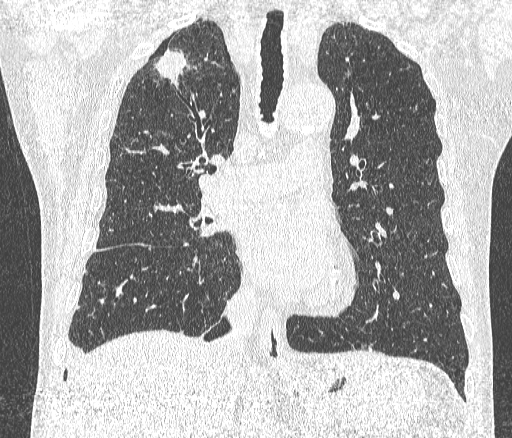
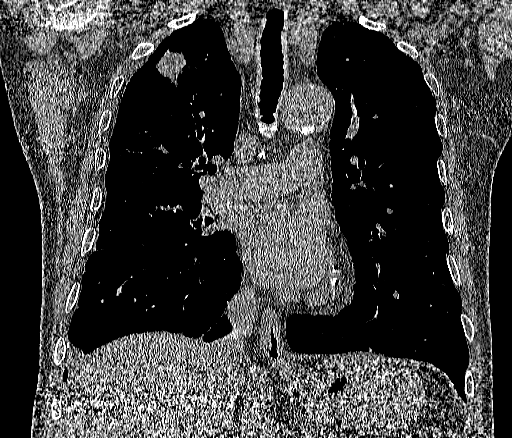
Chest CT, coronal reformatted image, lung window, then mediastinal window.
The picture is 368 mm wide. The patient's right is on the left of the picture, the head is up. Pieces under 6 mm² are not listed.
Description: There is a solid nodule in the upper right lung, surrounded by aerated lung, measuring about 2.5 x 2.2 cm on this plane. It has a median density of about 10 HU.
Impression: Primary lung cancer should be considered.